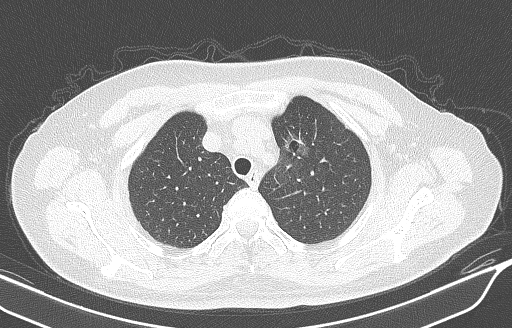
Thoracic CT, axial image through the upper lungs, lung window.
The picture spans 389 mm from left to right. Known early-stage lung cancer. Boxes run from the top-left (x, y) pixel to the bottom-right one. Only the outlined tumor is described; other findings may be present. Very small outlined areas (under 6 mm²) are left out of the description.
Findings: This slice shows a nodule in the upper left lung, about 2.2 x 1.8 cm. It lies within (285, 132) to (308, 160).
Summary: In keeping with the known early-stage lung cancer.